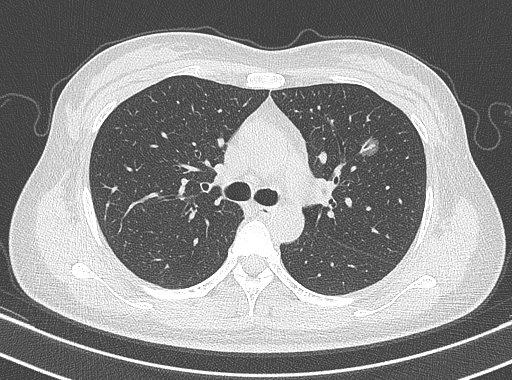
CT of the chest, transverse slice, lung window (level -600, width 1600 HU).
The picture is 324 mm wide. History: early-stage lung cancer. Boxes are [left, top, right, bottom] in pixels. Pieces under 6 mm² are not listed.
A nodule is seen within the left lung, with aerated lung around it; it measures about 14 by 12 mm here. Position: [359, 137, 379, 156]. In keeping with the known early-stage lung cancer.